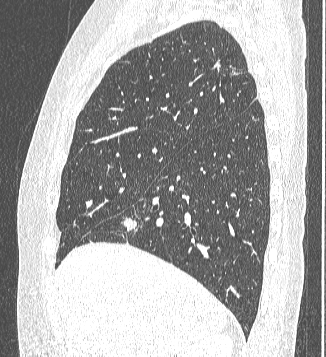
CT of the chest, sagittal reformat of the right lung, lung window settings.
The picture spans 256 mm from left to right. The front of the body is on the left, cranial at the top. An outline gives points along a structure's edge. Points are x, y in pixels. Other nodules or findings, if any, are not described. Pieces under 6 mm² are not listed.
- Findings: This plane shows a nodule within the lower right lung, with aerated lung around it, about 16 x 14 mm.
- Position: Its outline runs through 137,214 140,215 140,217 138,219 137,228 134,228 133,231 128,231 128,229 124,226 123,223 126,215 129,215 130,217 132,217 134,219.
- Impression: Suspicious for primary lung cancer.